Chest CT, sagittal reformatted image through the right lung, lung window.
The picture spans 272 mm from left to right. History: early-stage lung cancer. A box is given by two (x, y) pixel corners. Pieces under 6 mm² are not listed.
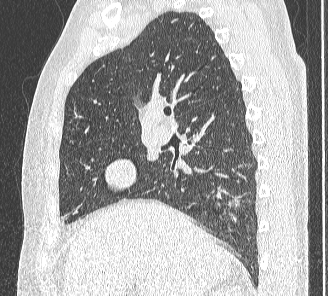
- Findings: This plane shows a nodule in the lower right lung, surrounded by aerated lung, posteriorly, about 14 by 13 mm.
- Position: (227, 197)-(241, 212).
- Impression: In keeping with the known early-stage lung cancer.